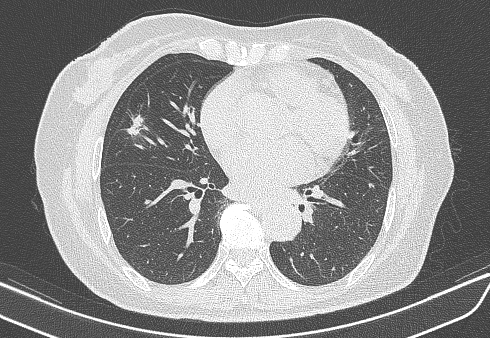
CT of the chest, transverse slice, lung window settings.
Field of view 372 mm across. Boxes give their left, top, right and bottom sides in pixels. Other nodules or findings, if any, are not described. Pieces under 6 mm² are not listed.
This slice shows a solid nodule within the right lung, with aerated lung around it, about 20 by 18 mm. Its bounding box is left=123, top=113, right=146, bottom=138. Concerning for primary lung cancer.